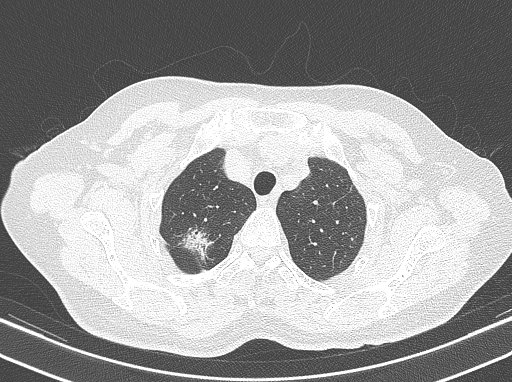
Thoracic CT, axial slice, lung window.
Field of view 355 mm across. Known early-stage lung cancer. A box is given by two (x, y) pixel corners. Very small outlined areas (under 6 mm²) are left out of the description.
Description: This slice shows a lesion within the upper right lung, posteriorly, about 2.4 x 2.0 cm. Position: (182, 230)-(215, 259).
Summary: This is the known early-stage lung cancer.